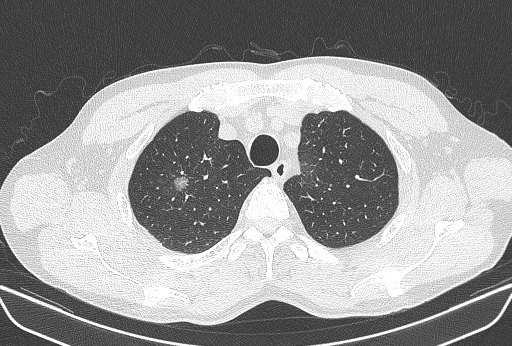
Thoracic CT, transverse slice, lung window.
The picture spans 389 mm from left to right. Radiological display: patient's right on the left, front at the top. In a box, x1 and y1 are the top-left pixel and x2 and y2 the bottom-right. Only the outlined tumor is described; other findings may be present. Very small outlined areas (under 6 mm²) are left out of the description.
There is a nodule within the upper right lung, with aerated lung around it, measuring about 14 by 13 mm on this slice. Position: x1=173 y1=175 x2=189 y2=191. Primary lung cancer should be considered.